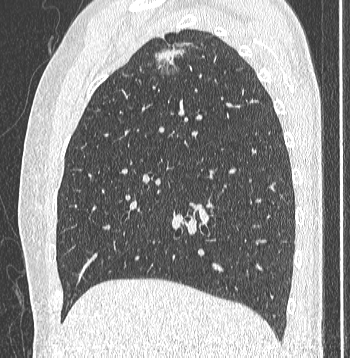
Chest CT, sagittal reconstruction through the right lung, lung window (level -600, width 1500 HU).
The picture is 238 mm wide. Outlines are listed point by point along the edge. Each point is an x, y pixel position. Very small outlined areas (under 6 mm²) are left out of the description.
FINDINGS: A nodule is seen in the upper right lung, surrounded by aerated lung; it measures about 3.0 x 1.8 cm here. Its edge follows 183,41 189,43 186,55 182,55 176,60 175,68 170,72 169,76 165,73 161,76 158,73 158,69 152,65 155,54 159,49 163,49 165,46 170,47 171,44 182,43.
IMPRESSION: Suspicious for primary lung cancer.